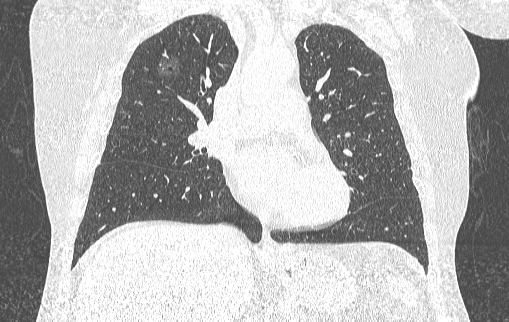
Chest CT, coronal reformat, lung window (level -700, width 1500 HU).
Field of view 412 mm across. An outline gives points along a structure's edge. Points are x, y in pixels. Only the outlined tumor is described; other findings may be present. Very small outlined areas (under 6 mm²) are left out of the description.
{"findings": "There is a pure ground-glass nodule in the upper right lung, surrounded by aerated lung, measuring about 2.2 x 2.2 cm on this plane.", "position": "Its outline runs through (163, 54) (172, 54) (173, 56) (180, 58) (179, 62) (180, 73) (178, 76) (175, 74) (173, 77) (167, 77) (165, 74) (161, 74) (157, 71) (156, 67) (161, 60).", "impression": "Suspicious for primary lung cancer."}